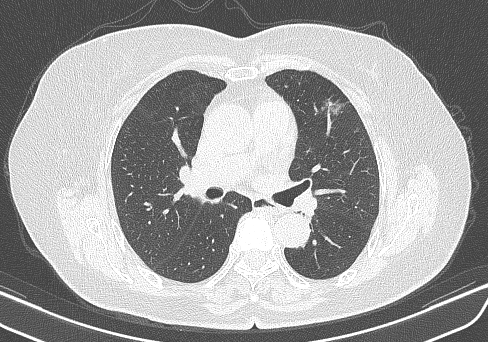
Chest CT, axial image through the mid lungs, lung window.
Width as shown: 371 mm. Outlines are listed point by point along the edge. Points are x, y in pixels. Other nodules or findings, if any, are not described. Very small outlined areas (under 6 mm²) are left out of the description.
Findings: There is a nodule in the mid left lung, surrounded by aerated lung, anteriorly, measuring about 2.0 x 1.5 cm on this slice. Its outline runs through (329, 97) (337, 101) (338, 103) (341, 102) (344, 103) (345, 106) (342, 109) (345, 112) (344, 115) (335, 117) (327, 113) (325, 115) (322, 113) (320, 108) (325, 105) (324, 102).
Impression: Suspicious for primary lung cancer.